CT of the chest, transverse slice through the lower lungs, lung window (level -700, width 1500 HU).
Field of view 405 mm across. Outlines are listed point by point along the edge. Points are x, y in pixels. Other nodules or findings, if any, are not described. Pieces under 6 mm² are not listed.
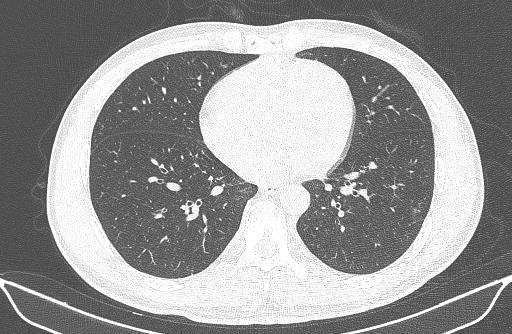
Description: Nodule in the lower left lung, surrounded by aerated lung, posteriorly, about 1.2 x 1.2 cm in this plane. Its edge follows 410,208 421,208 422,210 418,217 418,220 414,220 413,218 411,218.
Conclusion: Suspicious for primary lung cancer.